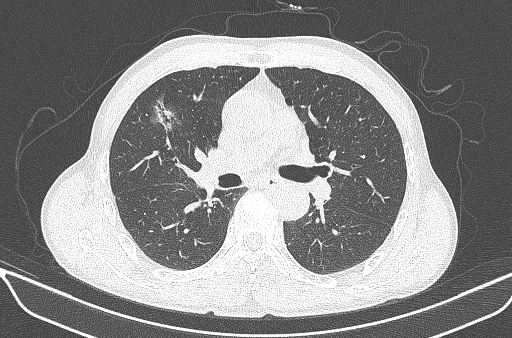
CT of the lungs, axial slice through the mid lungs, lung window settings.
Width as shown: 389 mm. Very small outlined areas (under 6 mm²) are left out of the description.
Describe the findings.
This slice shows a lesion within the mid right lung, with aerated lung around it, toward the front, about 2.7 x 2.4 cm. Suspicious for primary lung cancer.